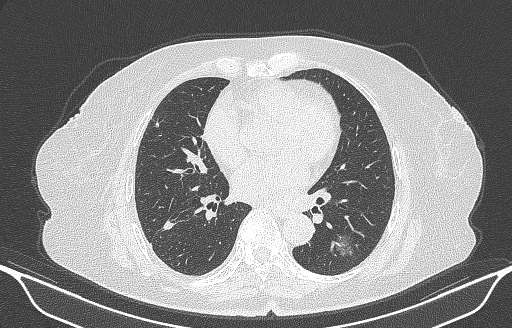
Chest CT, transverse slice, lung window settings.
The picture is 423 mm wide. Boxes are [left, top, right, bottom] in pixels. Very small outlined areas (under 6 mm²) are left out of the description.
Findings: This slice shows a nodule in the left lung, surrounded by aerated lung, toward the back, about 2.2 x 1.8 cm. Location on the image: [335, 232, 356, 257].
IMPRESSION: Concerning for primary lung cancer.